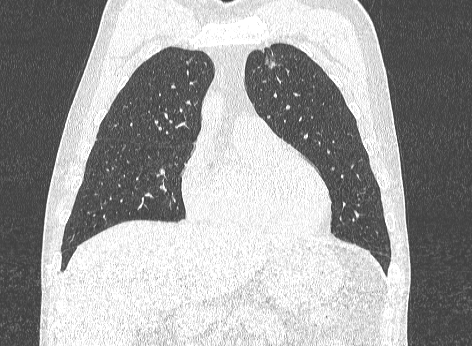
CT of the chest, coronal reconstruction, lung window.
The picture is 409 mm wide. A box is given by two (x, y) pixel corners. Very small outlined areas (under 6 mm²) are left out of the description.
Description: This plane shows a nodule within the upper left lung, about 15 x 10 mm. This plane passes near the tumor's edge. Location on the image: (264, 54)-(276, 69).